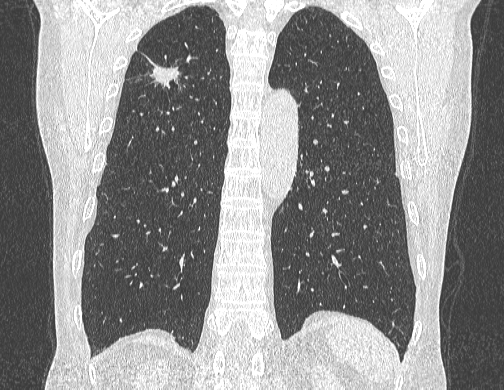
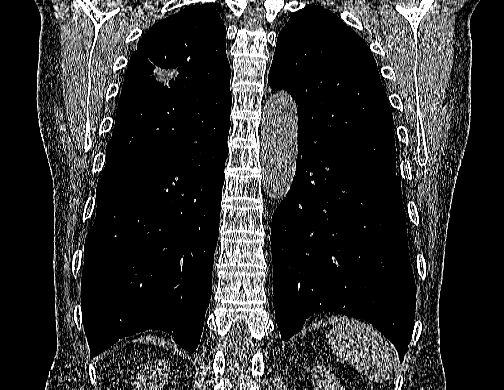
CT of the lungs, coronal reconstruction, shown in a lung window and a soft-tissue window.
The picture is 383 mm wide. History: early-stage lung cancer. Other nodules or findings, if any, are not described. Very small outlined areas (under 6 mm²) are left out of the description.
Findings: This plane shows a solid nodule in the upper right lung, surrounded by aerated lung, about 27 by 21 mm.
Impression: In keeping with the known early-stage lung cancer.